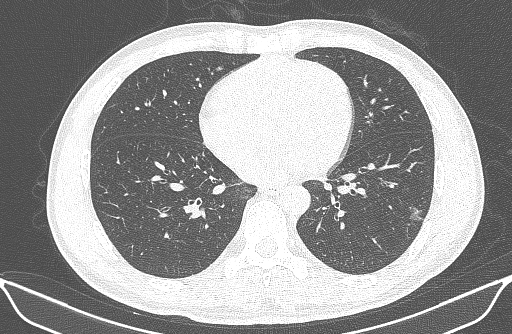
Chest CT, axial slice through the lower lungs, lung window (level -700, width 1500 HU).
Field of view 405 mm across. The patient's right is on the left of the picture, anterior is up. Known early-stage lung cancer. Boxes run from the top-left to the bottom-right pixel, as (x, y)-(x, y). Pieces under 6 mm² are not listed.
Findings: A nodule is seen within the lower left lung, posteriorly; it measures about 16 by 11 mm here. Its bounding box is (409, 205)-(423, 221).
Impression: In keeping with the known early-stage lung cancer.